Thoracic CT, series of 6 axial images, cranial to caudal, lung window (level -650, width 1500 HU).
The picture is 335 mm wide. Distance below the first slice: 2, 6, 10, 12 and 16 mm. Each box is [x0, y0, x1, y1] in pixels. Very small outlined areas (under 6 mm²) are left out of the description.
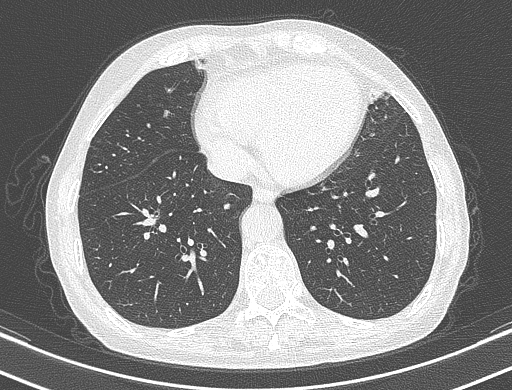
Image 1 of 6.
There is a nodule in the lower right lung, surrounded by aerated lung, measuring about 1.3 x 1.2 cm on this slice. The tumor is larger on the slices below. It lies within [142, 209, 159, 224].
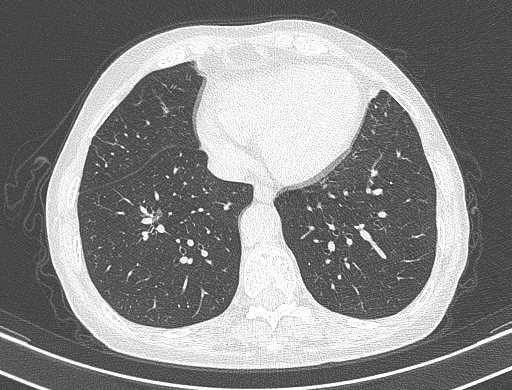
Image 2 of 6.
The nodule measures about 16 x 14 mm here.
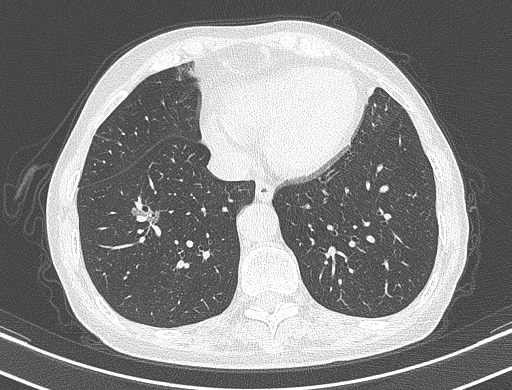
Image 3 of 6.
It measures about 1.9 x 1.6 cm on this slice.
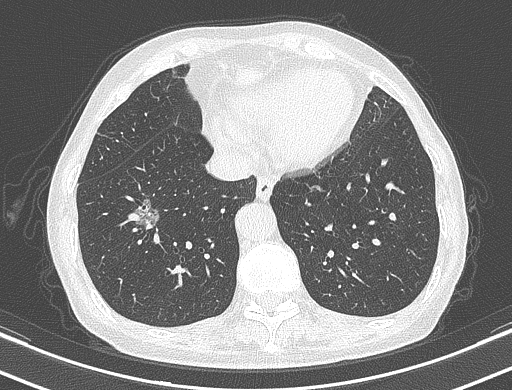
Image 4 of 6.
At this level it is about 21 x 19 mm.
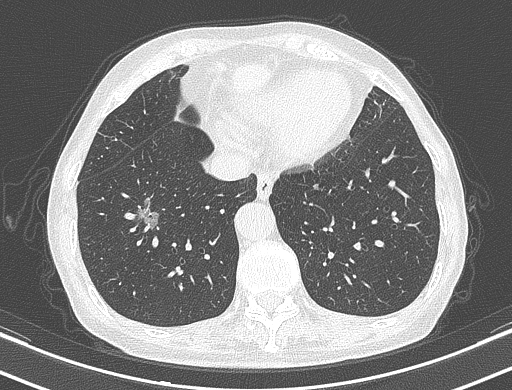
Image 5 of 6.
It measures about 2.1 x 1.8 cm on this slice.
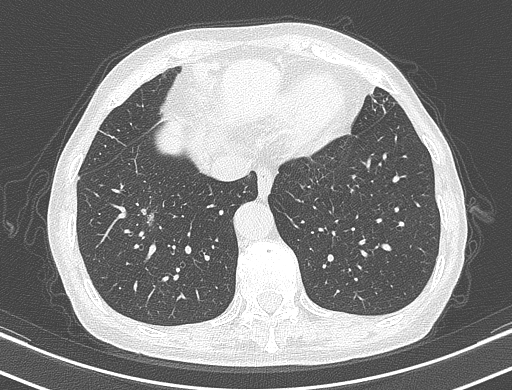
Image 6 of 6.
Two separate areas of tumor are outlined on this slice. The tumor lies within the lower right lung, with aerated lung around it. Part 1 measures about 13 x 8 mm. Part 2 measures about 4 by 4 mm. The tumor is larger on the slices above. Part 1. Location on the image: [142, 210, 154, 226]. Part 2. Location on the image: [147, 203, 151, 208].
Conclusion: Nodule measuring 2.1 x 1.9 cm on its widest slice and 19 mm from top to bottom, volume about 2.9 mL. Concerning for primary lung cancer.